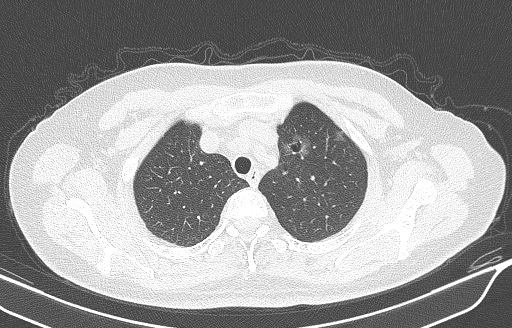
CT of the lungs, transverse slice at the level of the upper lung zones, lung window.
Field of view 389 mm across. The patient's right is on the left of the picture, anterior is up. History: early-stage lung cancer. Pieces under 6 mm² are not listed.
Description: A nodule is seen in the upper left lung; it measures about 23 by 21 mm here.
Impression: In keeping with the known early-stage lung cancer.